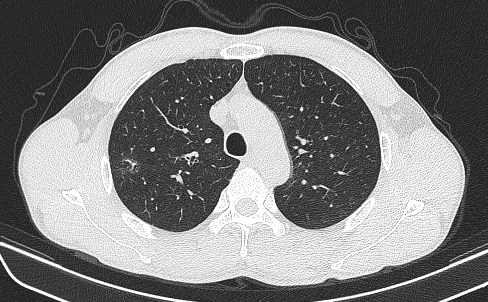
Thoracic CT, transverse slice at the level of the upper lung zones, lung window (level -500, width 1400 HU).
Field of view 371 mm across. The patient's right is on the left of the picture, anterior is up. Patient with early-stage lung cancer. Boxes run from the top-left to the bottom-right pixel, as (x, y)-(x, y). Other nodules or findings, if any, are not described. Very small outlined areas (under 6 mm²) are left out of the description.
A nodule is seen in the upper right lung, surrounded by aerated lung; it measures about 17 by 16 mm here. Its bounding box is (118, 157)-(138, 177). This is the known early-stage lung cancer.